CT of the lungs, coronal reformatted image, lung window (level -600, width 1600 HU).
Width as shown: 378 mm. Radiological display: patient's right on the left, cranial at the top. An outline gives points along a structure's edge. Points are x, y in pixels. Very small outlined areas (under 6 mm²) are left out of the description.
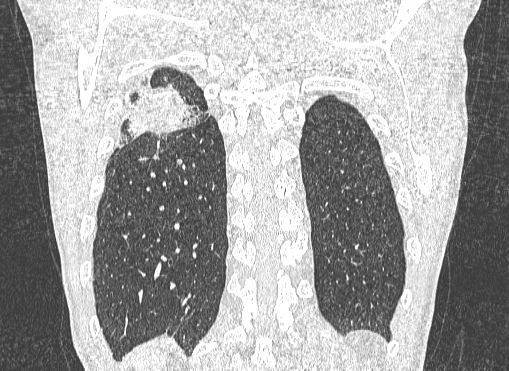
{"findings": "Solid mass within the right lung, about 4.8 x 4.2 cm in this plane.", "position": "Its edge follows (163, 82) (175, 86) (184, 103) (191, 109) (189, 118) (193, 121) (192, 126) (188, 126) (185, 131) (175, 131) (171, 136) (153, 136) (149, 132) (135, 134) (129, 117) (137, 94) (143, 90) (151, 92).", "impression": "Primary lung cancer should be considered."}